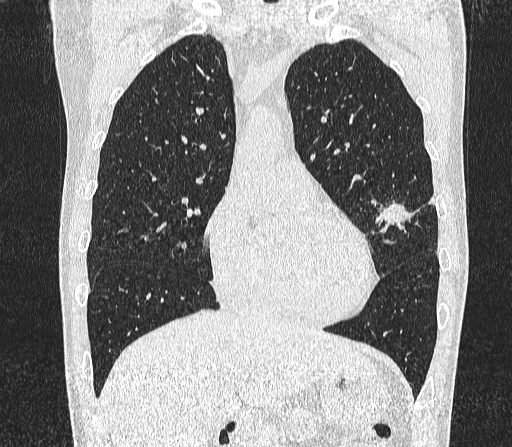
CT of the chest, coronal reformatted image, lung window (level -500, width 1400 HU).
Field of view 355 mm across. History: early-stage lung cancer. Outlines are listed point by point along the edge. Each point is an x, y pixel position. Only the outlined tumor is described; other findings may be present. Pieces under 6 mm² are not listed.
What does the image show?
Solid lesion within the mid left lung, with aerated lung around it, about 22 x 20 mm in this plane. In keeping with the known early-stage lung cancer.
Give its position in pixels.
Its edge follows 393,200 398,200 406,209 408,209 412,213 412,217 408,217 405,223 385,225 383,223 383,218 381,217 382,208 383,206 388,205.